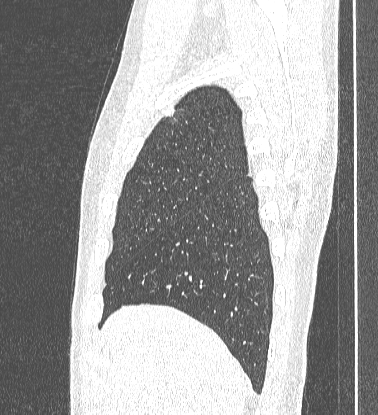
CT of the lungs, sagittal reformatted image of the right lung, lung window settings.
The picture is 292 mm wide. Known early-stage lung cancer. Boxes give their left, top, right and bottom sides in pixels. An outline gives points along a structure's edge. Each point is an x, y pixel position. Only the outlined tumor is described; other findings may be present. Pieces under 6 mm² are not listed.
Two separate areas of tumor are outlined on this plane. The tumor lies within the right lung. Part 1 measures about 10 x 9 mm. Part 2 measures about 6 x 3 mm. Part 1. Its edge follows (173, 111) (174, 114) (177, 115) (178, 117) (178, 122) (170, 123) (168, 120) (168, 117). Part 2. Location on the image: left=181, top=106, right=184, bottom=112. In keeping with the known early-stage lung cancer.